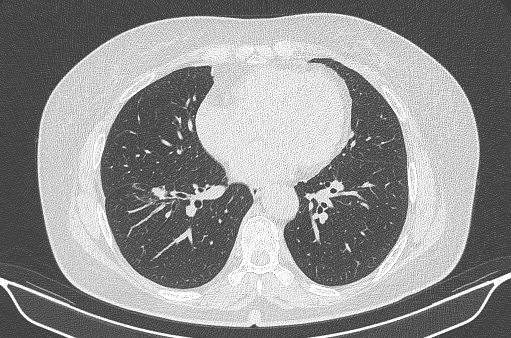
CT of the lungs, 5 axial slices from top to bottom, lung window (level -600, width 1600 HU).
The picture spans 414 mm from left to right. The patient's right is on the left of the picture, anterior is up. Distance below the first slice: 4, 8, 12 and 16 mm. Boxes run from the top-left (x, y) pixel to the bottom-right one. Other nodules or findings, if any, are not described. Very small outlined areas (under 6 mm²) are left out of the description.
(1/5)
A nodule is seen within the right lung, with aerated lung around it; it measures about 2.3 x 1.5 cm here. Its bounding box is (149, 184) to (176, 201).
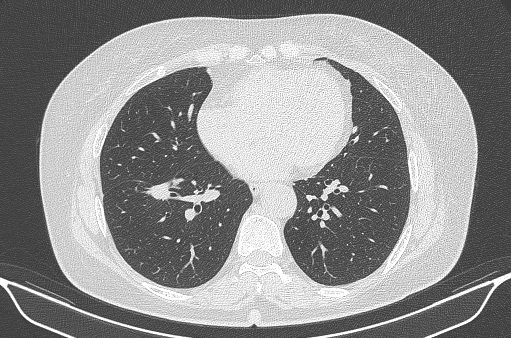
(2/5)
At this level it is about 23 x 19 mm. Position: (147, 181) to (172, 200).
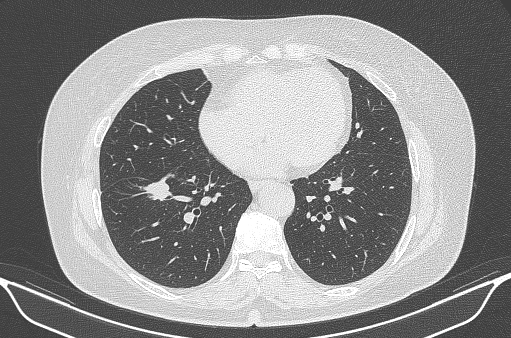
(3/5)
At this level it is about 23 x 20 mm. Location on the image: (145, 179) to (171, 201).
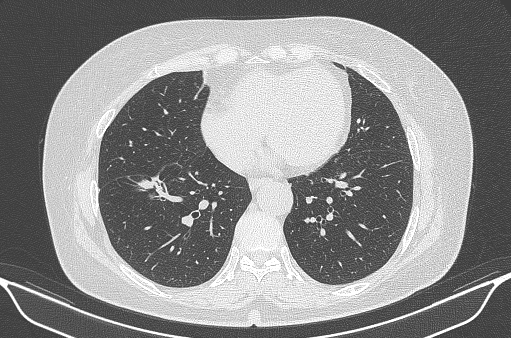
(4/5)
The nodule measures about 27 by 20 mm here. It lies within (138, 177) to (169, 201).
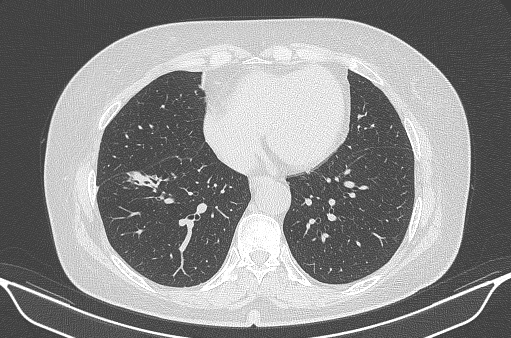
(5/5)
There is a nodule within the lower right lung, with aerated lung around it, measuring about 3.0 x 1.3 cm on this slice. It lies within (126, 170) to (161, 189).
Impression: The nodule measures 27 by 20 mm at its widest and spans 28 mm craniocaudally. Concerning for primary lung cancer.